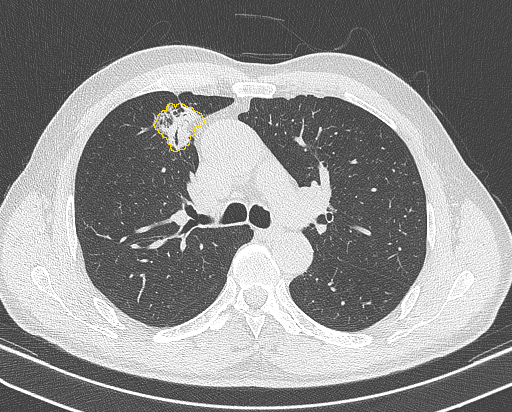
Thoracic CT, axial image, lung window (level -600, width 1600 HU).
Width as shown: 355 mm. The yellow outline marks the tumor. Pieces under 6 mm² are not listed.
On this image: There is a solid mass within the right lung, toward the front, measuring about 34 x 33 mm on this slice.
IMPRESSION: Concerning for primary lung cancer.